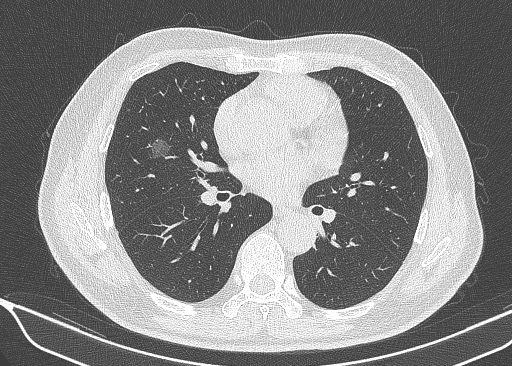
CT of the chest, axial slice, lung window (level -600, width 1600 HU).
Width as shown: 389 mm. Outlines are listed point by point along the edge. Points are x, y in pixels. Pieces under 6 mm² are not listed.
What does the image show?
A ground-glass nodule is seen within the mid right lung, with aerated lung around it; it measures about 17 by 16 mm here. Primary lung cancer should be considered.
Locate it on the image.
Outline: 159,139 167,141 170,147 169,153 167,154 166,157 161,159 156,157 154,158 150,154 151,152 150,148 153,141.